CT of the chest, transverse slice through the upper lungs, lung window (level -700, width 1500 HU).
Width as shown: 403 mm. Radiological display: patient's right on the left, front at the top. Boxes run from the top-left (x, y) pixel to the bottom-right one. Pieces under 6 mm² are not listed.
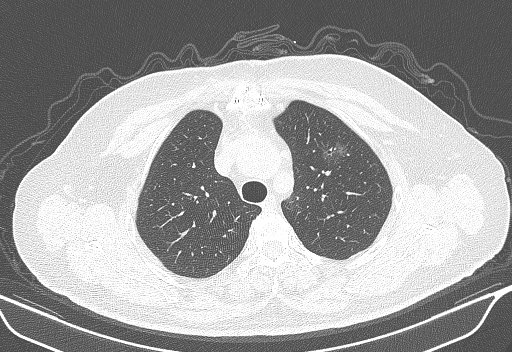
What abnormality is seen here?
There is a nodule in the upper left lung, surrounded by aerated lung, anteriorly, measuring about 18 by 14 mm on this slice. Concerning for primary lung cancer.
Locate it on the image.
Its bounding box is (324, 143) to (344, 158).